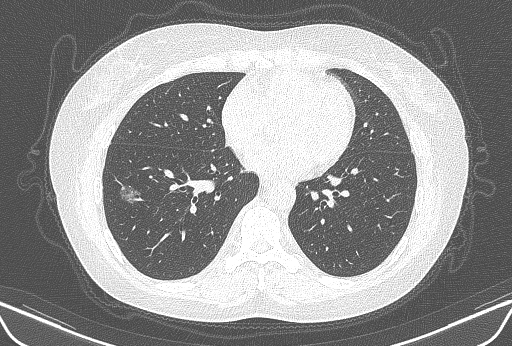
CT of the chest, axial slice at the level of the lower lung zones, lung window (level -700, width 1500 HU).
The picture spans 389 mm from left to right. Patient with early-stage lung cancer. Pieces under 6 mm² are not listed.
- Findings: This slice shows a nodule within the lower right lung, with aerated lung around it, about 18 x 14 mm.
- Impression: In keeping with the known early-stage lung cancer.